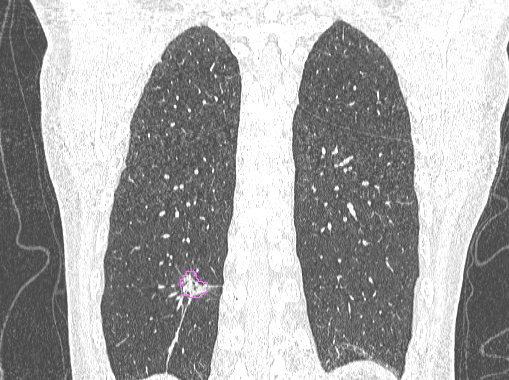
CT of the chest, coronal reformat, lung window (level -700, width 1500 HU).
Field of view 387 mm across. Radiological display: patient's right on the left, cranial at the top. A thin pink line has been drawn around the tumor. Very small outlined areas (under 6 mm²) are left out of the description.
On this image: There is a nodule within the lower right lung, with aerated lung around it, measuring about 2.1 x 1.9 cm on this plane.
Conclusion: Concerning for primary lung cancer.